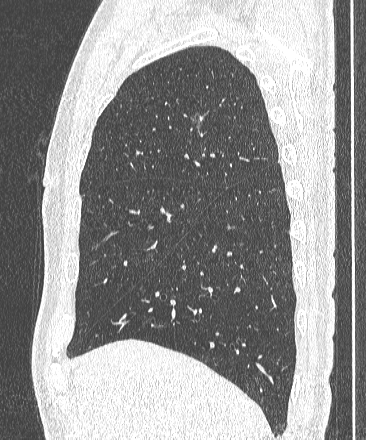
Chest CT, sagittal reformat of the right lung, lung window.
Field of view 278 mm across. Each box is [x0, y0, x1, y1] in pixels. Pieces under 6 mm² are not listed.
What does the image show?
There is a nodule in the upper right lung, surrounded by aerated lung, measuring about 1.3 x 1.1 cm on this plane. Concerning for primary lung cancer.
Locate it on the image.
Location on the image: [191, 115, 203, 128].